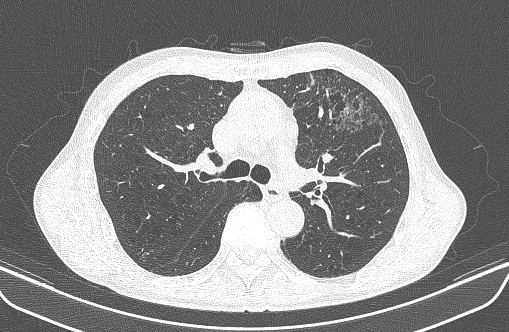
CT of the chest, axial image, lung window settings.
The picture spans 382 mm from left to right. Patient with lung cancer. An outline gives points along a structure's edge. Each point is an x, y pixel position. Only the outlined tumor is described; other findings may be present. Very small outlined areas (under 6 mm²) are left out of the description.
- Findings: This slice shows a mass in the left lung, surrounded by aerated lung, anteriorly, about 51 by 33 mm.
- Position: Its edge follows (323, 81) (330, 82) (336, 88) (337, 95) (332, 100) (335, 103) (341, 100) (340, 94) (343, 90) (352, 90) (355, 94) (352, 103) (371, 117) (371, 126) (362, 129) (351, 121) (345, 133) (337, 133) (332, 127) (332, 109) (327, 106) (329, 101) (318, 91) (318, 86).
- Impression: In keeping with the known lung cancer.